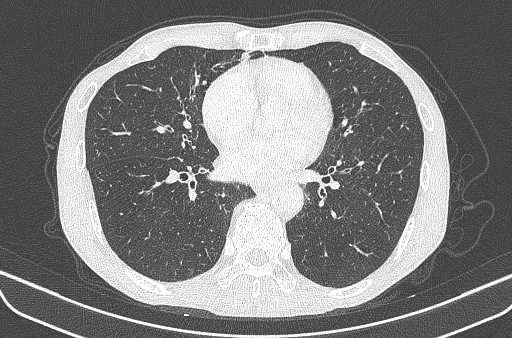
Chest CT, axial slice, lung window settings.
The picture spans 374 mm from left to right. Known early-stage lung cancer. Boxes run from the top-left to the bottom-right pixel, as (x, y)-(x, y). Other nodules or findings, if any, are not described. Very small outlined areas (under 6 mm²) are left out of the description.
A lesion is seen within the right lung, with aerated lung around it, posteriorly; it measures about 9 x 5 mm here. The tumor is larger on the slices below. Location on the image: (157, 242)-(167, 248).